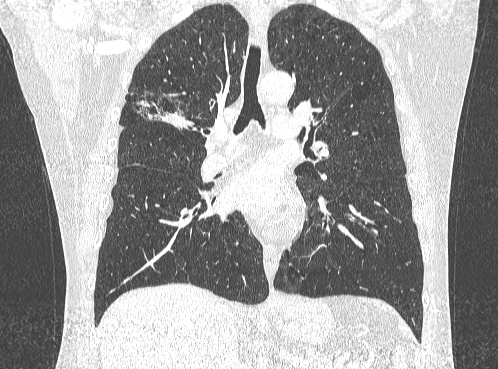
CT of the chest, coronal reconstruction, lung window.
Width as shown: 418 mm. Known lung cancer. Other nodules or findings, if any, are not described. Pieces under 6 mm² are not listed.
This plane shows a mass in the right lung, surrounded by aerated lung, about 59 by 30 mm. This is the known lung cancer.